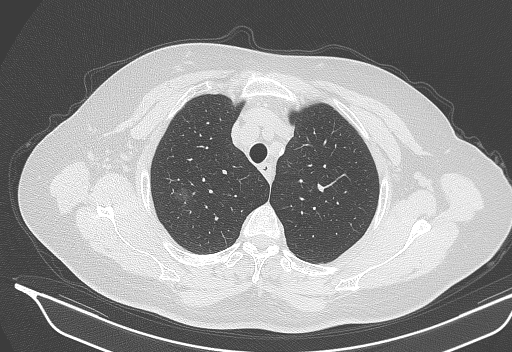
CT of the chest, axial slice, lung window (level -600, width 1600 HU).
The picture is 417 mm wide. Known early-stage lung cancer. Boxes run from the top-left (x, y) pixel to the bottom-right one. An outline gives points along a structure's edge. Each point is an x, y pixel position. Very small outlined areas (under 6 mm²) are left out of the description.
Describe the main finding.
Three separate areas of tumor are outlined on this slice. The tumor lies in the upper right lung, surrounded by aerated lung. Part 1 measures about 1.7 x 1.1 cm. Part 2 measures about 10 by 8 mm. Part 3 measures about 4 by 4 mm. This is the known early-stage lung cancer.
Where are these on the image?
Part 1. Its outline runs through 171,188 175,188 177,191 180,188 182,189 185,188 187,189 189,194 188,196 183,199 179,198 177,199 173,196 174,194 171,193 170,191. Part 2. Its outline runs through 181,203 185,203 186,205 184,212 181,211 182,209 180,206 178,208 176,207 177,204 180,205. Part 3. Position: (187, 208) to (191, 211).